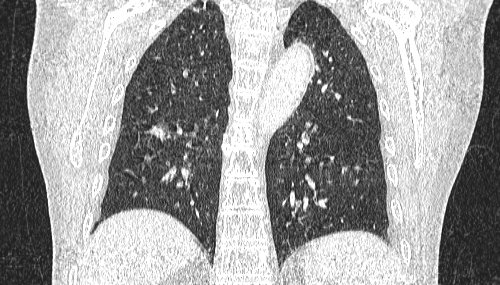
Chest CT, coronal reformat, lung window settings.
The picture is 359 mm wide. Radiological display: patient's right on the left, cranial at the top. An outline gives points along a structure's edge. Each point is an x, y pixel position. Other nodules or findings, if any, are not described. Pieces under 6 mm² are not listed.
On this image: Solid nodule in the mid right lung, surrounded by aerated lung, about 1.6 x 1.2 cm in this plane. Outline: 153,125 156,125 158,128 169,129 169,134 167,135 167,138 165,138 164,140 154,140 153,135 149,133 149,129.
IMPRESSION: Primary lung cancer should be considered.